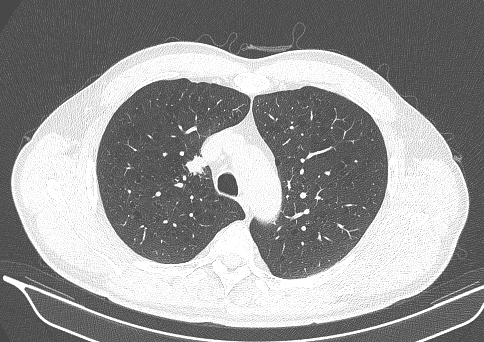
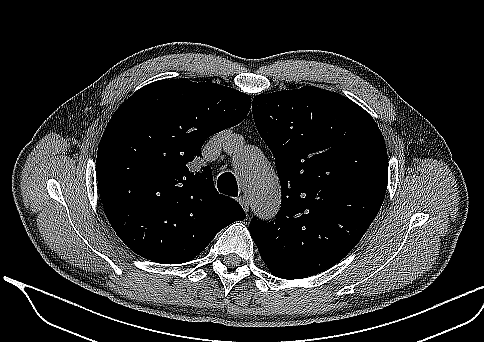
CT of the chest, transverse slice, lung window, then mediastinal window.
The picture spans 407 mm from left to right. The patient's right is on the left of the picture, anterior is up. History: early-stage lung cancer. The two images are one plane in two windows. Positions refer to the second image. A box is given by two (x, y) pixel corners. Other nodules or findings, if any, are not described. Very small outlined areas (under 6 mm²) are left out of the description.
Findings: Solid nodule in the upper right lung, about 2.0 x 1.8 cm in this plane. Location on the image: (185, 155)-(207, 175).
IMPRESSION: In keeping with the known early-stage lung cancer.